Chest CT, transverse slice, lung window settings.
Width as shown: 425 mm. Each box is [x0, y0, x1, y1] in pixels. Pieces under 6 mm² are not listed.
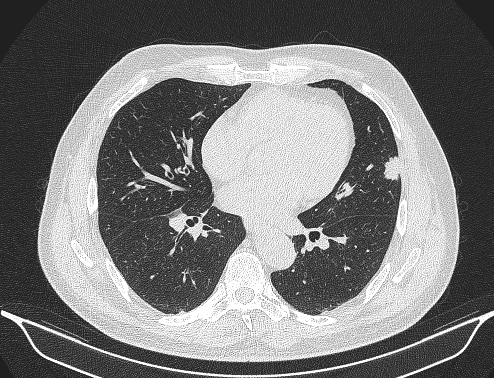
On this image: Solid nodule in the left lung, about 23 x 19 mm in this plane. It lies within [382, 156, 401, 179].
Summary: Concerning for primary lung cancer.